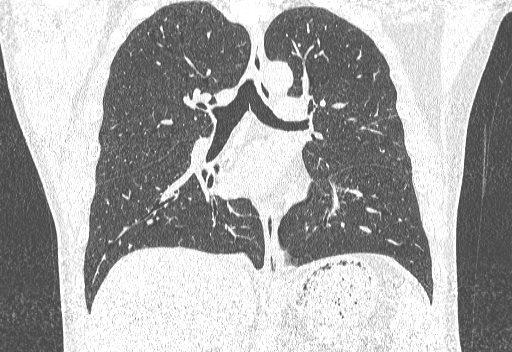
CT of the chest, coronal reformatted image, lung window settings.
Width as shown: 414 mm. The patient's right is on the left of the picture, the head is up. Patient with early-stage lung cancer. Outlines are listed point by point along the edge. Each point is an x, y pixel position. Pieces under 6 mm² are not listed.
{"findings": "A nodule is seen in the mid left lung, surrounded by aerated lung; it measures about 10 by 8 mm here. Only the margin of the tumor lies in this plane.", "position": "(369, 121) (371, 122) (376, 121) (378, 122) (378, 125) (376, 126) (371, 125) (370, 129) (369, 129) (369, 126) (367, 125) (367, 122)."}